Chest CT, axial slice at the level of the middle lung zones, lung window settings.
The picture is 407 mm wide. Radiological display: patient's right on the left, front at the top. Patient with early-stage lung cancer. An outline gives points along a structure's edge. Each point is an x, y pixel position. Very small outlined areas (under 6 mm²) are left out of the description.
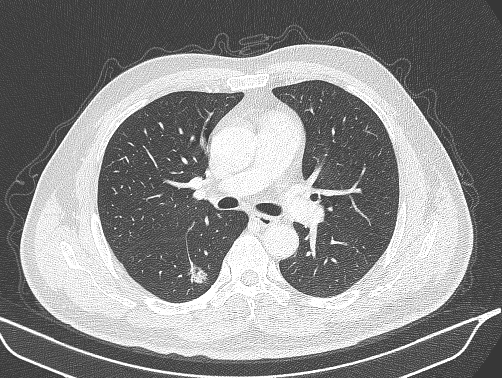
FINDINGS: Lesion within the mid right lung, toward the back, about 1.9 x 1.4 cm in this plane. This slice lies near the upper end of the tumor. Its edge follows 193,265 197,266 198,268 200,267 204,270 208,277 204,283 199,284 189,279 187,272 189,267.